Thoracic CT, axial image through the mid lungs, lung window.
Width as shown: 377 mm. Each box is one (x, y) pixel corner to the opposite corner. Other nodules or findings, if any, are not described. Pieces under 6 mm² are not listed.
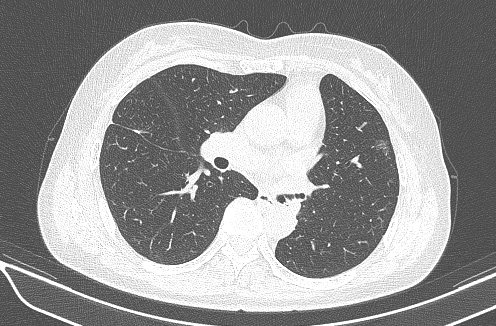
A nodule is seen in the mid left lung, surrounded by aerated lung; it measures about 14 by 10 mm here. Location on the image: (375, 139) to (389, 154). Suspicious for primary lung cancer.